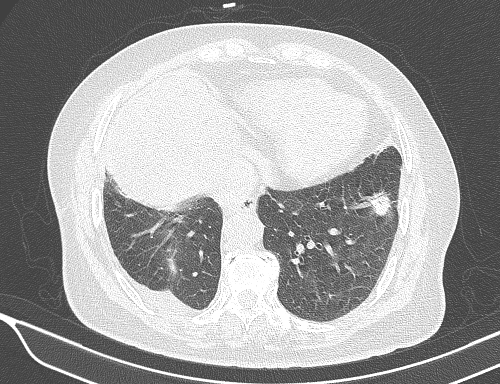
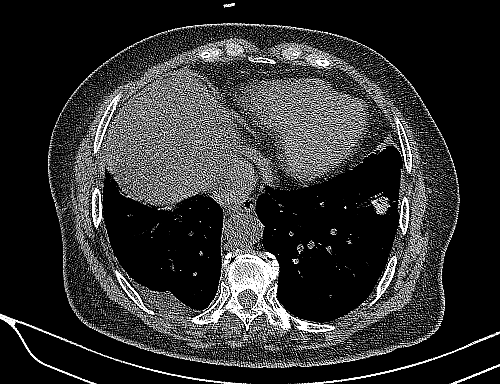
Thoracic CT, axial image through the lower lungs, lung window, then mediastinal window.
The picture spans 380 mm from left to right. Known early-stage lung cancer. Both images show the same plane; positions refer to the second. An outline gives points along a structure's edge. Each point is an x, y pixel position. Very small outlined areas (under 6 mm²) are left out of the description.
Findings: Solid nodule within the lower left lung, with aerated lung around it, about 20 x 14 mm in this plane. It has a median density of about 55 HU. Its outline runs through (374, 193) (382, 194) (389, 199) (390, 206) (388, 208) (387, 214) (378, 213) (371, 204).
Conclusion: This is the known early-stage lung cancer.